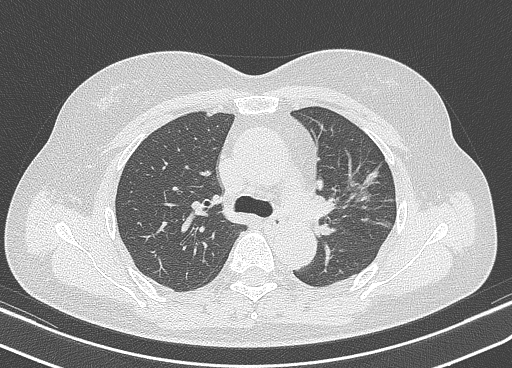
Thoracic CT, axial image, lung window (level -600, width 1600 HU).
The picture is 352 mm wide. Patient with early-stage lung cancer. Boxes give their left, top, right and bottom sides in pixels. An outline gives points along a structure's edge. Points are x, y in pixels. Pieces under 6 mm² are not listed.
{"findings": "Three separate areas of tumor are outlined on this slice. The tumor lies in the left lung, surrounded by aerated lung. Part 1 measures about 2.6 x 1.1 cm. Part 2 measures about 5 x 5 mm. Part 3 measures about 4 by 2 mm. The tumor is larger on the slices above.", "position": "Part 1. Outline: (370, 173) (375, 173) (378, 176) (375, 178) (376, 185) (368, 187) (367, 192) (361, 199) (361, 202) (359, 204) (355, 204) (353, 202) (353, 199) (356, 196) (356, 188) (363, 183) (363, 179). Part 2. Its bounding box is left=346, top=196, right=351, bottom=201. Part 3. Its bounding box is left=352, top=191, right=354, bottom=196."}